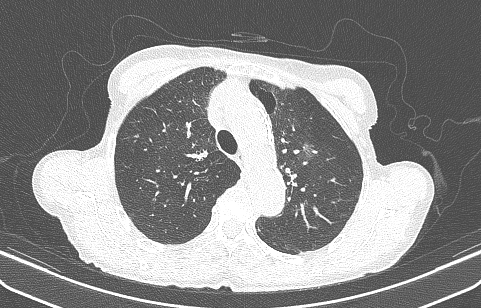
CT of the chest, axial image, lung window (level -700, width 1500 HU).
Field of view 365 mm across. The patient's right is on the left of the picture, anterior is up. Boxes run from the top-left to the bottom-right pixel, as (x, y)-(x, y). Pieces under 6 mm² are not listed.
Nodule in the upper left lung, surrounded by aerated lung, about 1.4 x 1.1 cm in this plane. It lies within (302, 144)-(316, 158). Concerning for primary lung cancer.